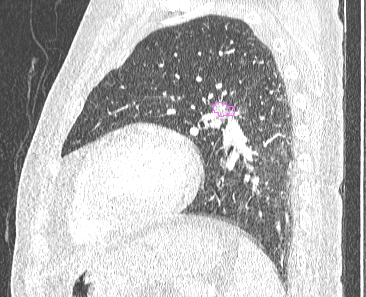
CT of the chest, sagittal reformat of the left lung, lung window (level -650, width 1500 HU).
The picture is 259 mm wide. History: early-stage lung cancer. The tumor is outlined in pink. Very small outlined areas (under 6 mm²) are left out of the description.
Nodule in the mid left lung, about 1.5 x 1.0 cm in this plane. Only the margin of the tumor lies in this plane.